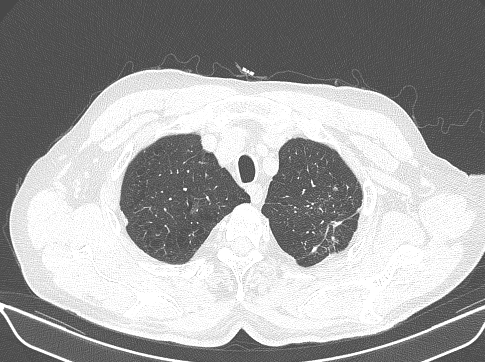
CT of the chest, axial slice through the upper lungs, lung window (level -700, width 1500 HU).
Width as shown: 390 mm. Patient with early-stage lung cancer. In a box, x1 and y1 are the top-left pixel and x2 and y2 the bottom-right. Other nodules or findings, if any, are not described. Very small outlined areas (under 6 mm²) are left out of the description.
Pure ground-glass nodule in the upper right lung, surrounded by aerated lung, about 13 x 12 mm in this plane. It lies within x1=187 y1=198 x2=199 y2=212. In keeping with the known early-stage lung cancer.